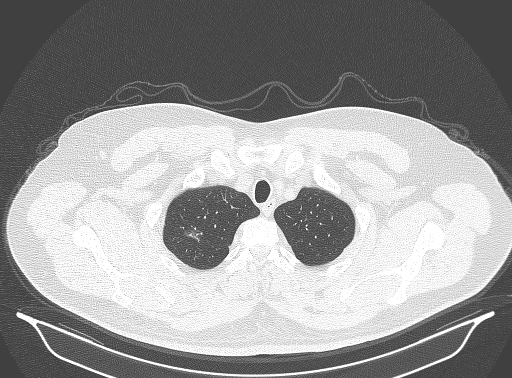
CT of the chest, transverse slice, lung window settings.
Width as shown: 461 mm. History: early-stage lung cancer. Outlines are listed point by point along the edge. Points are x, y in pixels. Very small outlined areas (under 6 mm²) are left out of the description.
On this image: Ground-glass nodule within the upper right lung, with aerated lung around it, about 19 by 14 mm in this plane. Its outline runs through (188, 227) (192, 227) (193, 228) (199, 227) (200, 228) (203, 232) (203, 235) (200, 240) (201, 241) (200, 243) (198, 243) (195, 240) (192, 240) (191, 238) (188, 238) (183, 233) (184, 231) (186, 231) (188, 229).
Conclusion: In keeping with the known early-stage lung cancer.